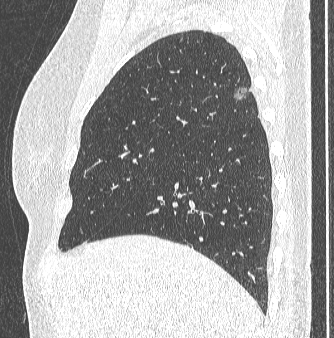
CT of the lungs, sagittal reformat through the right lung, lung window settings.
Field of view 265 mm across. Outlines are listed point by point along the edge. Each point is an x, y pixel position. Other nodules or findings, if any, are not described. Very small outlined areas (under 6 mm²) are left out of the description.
On this image: Nodule within the right lung, with aerated lung around it, posteriorly, about 14 x 12 mm in this plane. Outline: 242,86 246,87 246,90 244,92 244,100 237,101 236,98 233,98 233,93 236,92 237,87.
Summary: Concerning for primary lung cancer.